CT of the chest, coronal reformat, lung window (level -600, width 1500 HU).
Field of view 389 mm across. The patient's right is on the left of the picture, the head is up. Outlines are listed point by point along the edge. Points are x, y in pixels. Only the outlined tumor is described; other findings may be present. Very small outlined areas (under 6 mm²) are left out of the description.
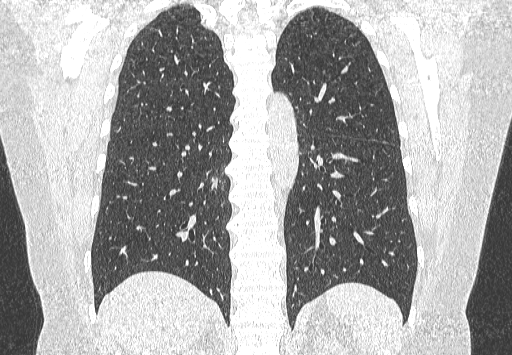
On this image: This plane shows a nodule within the right lung, about 1.4 x 1.0 cm. Only the margin of the tumor lies in this plane. Its edge follows 210,176 214,176 218,182 220,180 221,182 220,190 212,190 211,183 209,181.